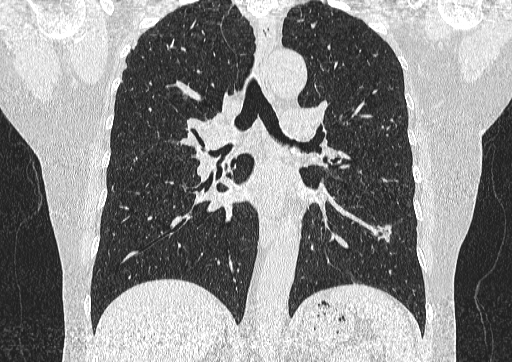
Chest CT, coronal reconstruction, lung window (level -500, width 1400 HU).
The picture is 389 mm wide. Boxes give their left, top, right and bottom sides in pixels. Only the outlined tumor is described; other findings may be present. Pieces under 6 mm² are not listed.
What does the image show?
There is a solid nodule within the lower left lung, with aerated lung around it, measuring about 12 x 11 mm on this plane. Suspicious for primary lung cancer.
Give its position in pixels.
It lies within left=381, top=225, right=391, bottom=237.